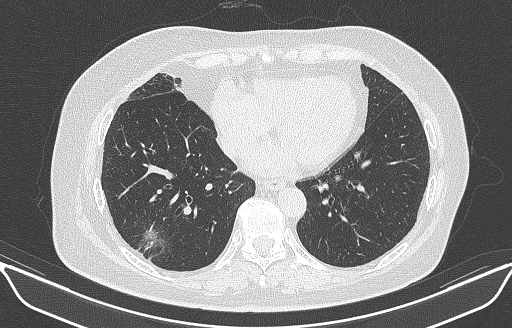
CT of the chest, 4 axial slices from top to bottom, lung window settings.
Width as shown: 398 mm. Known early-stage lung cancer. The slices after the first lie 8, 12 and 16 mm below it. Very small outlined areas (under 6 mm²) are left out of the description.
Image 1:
This slice shows a nodule in the lower right lung, surrounded by aerated lung, toward the back, about 17 x 15 mm.
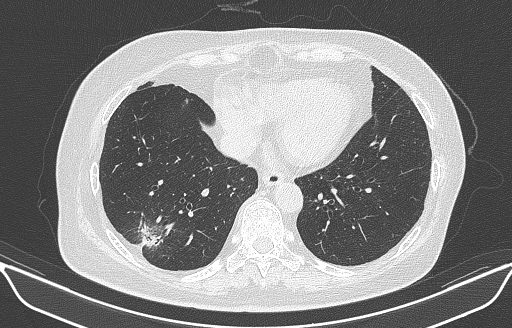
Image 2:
It measures about 2.4 x 2.2 cm on this slice.
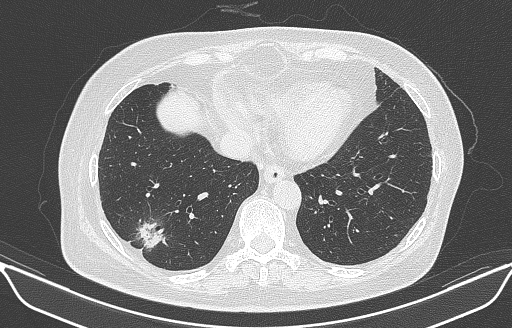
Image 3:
The nodule measures about 25 by 23 mm here.
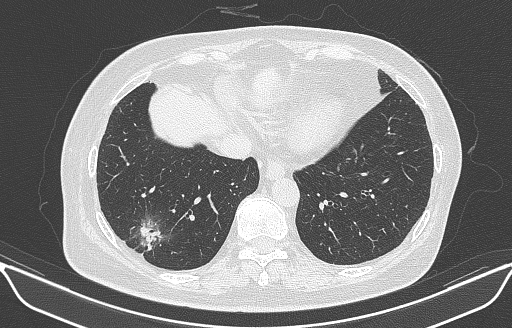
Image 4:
It measures about 25 x 22 mm on this slice.
IMPRESSION: The nodule measures 24 x 22 mm at its widest and spans 27 mm craniocaudally. In keeping with the known early-stage lung cancer.